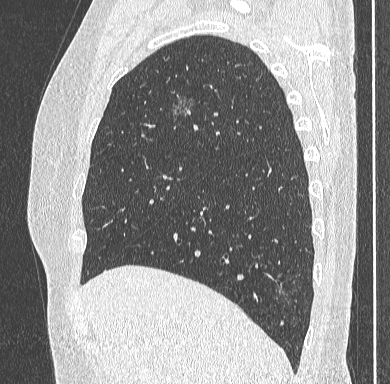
CT of the lungs, sagittal reformat through the right lung, lung window.
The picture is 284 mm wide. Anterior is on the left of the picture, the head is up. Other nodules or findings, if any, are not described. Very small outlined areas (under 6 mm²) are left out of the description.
{"findings": "This plane shows a pure ground-glass nodule within the right lung, with aerated lung around it, about 20 x 18 mm.", "impression": "Suspicious for primary lung cancer."}